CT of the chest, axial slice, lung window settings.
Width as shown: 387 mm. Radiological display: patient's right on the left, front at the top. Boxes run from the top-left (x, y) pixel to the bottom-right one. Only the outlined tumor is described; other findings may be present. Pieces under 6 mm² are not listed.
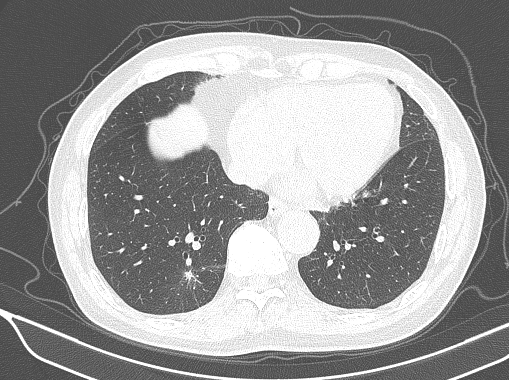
- Findings: Nodule in the lower right lung, surrounded by aerated lung, toward the back, about 10 x 9 mm in this plane. The tumor is larger on the slices below.
- Position: (184, 269) to (194, 281).